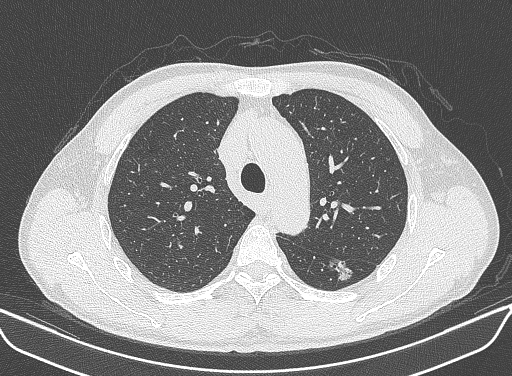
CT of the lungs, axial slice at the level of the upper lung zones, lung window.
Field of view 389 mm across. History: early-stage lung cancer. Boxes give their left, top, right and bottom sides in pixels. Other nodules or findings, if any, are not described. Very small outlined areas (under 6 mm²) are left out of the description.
A nodule is seen in the upper left lung, surrounded by aerated lung, toward the back; it measures about 20 x 14 mm here. Its bounding box is left=330, top=261, right=353, bottom=280. This is the known early-stage lung cancer.